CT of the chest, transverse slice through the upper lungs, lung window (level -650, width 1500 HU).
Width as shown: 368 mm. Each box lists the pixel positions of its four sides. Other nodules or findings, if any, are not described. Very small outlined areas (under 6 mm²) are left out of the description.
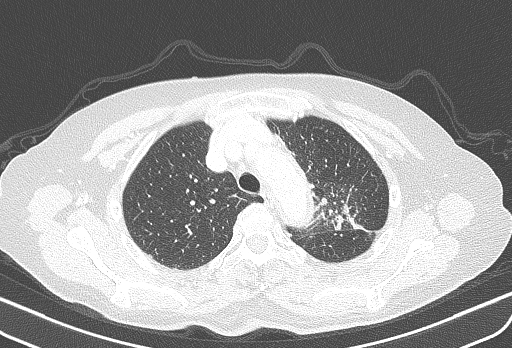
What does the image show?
Two separate areas of tumor are outlined on this slice. The tumor lies in the upper left lung, surrounded by aerated lung. Part 1 measures about 20 x 14 mm. Part 2 measures about 8 x 5 mm. This slice lies near the upper end of the tumor.
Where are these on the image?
Part 1. Location on the image: left=329, top=201, right=348, bottom=227. Part 2. Its bounding box is left=321, top=201, right=330, bottom=206.